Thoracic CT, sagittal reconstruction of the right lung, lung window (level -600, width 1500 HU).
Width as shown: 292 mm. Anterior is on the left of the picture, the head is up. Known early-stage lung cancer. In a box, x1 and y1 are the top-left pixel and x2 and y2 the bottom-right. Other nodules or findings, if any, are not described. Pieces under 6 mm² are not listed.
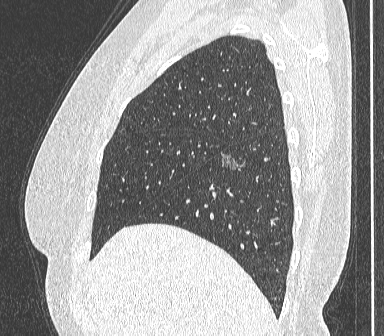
{"findings": "This plane shows a nodule in the mid right lung, surrounded by aerated lung, about 17 x 12 mm.", "position": "x1=222 y1=154 x2=237 y2=170.", "impression": "In keeping with the known early-stage lung cancer."}